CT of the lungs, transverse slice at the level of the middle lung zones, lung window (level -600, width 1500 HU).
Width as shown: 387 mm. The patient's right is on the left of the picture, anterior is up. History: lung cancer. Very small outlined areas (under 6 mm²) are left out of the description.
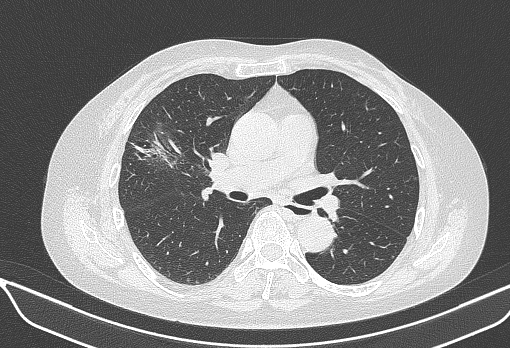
There is a mass in the mid right lung, surrounded by aerated lung, measuring about 3.8 x 3.6 cm on this slice. This is the known lung cancer.